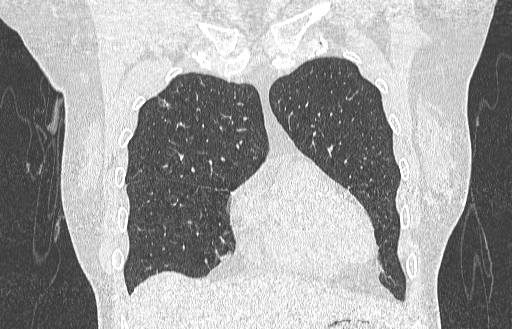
Chest CT, coronal reformatted image, lung window (level -600, width 1600 HU).
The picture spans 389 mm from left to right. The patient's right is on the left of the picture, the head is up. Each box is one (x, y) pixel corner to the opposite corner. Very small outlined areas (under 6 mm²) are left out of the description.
- Findings: A nodule is seen in the right lung, surrounded by aerated lung; it measures about 1.5 x 1.0 cm here.
- Position: (159, 97) to (172, 112).
- Impression: Suspicious for primary lung cancer.